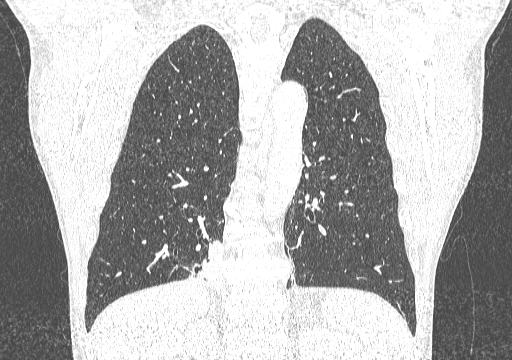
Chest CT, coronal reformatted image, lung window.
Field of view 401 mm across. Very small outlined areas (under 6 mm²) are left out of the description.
Findings: Mass in the lower right lung, about 40 by 29 mm in this plane.
Summary: Suspicious for primary lung cancer.